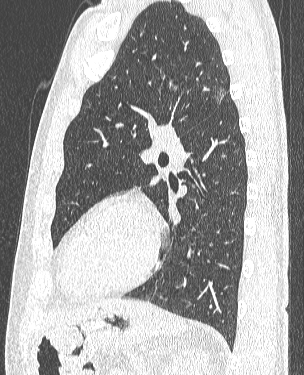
Thoracic CT, sagittal reconstruction through the left lung, lung window settings.
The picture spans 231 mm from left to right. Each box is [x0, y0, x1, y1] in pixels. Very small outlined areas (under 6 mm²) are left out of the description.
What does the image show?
A pure ground-glass nodule is seen in the upper left lung, surrounded by aerated lung, toward the back; it measures about 14 by 14 mm here. Concerning for primary lung cancer.
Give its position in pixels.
Location on the image: [206, 87, 223, 102].